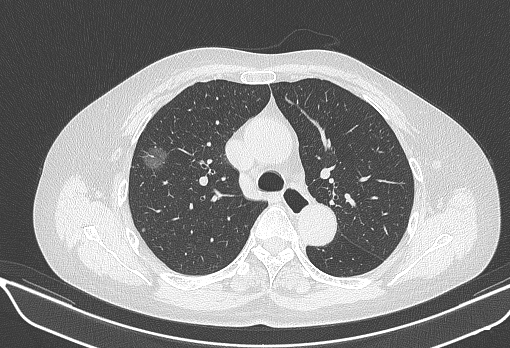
CT of the lungs, 6 axial slices from top to bottom, lung window (level -600, width 1500 HU).
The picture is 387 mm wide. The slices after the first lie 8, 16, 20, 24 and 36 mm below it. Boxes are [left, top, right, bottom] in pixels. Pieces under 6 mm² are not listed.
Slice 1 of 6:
There is a lesion within the right lung, with aerated lung around it, measuring about 25 by 22 mm on this slice. It lies within [140, 144, 170, 172].
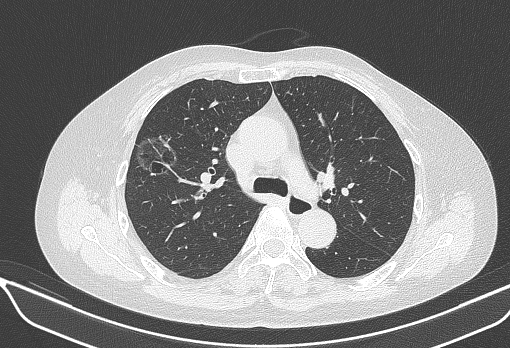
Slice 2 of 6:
The mass measures about 3.5 x 3.1 cm here. Location on the image: [138, 137, 178, 176].
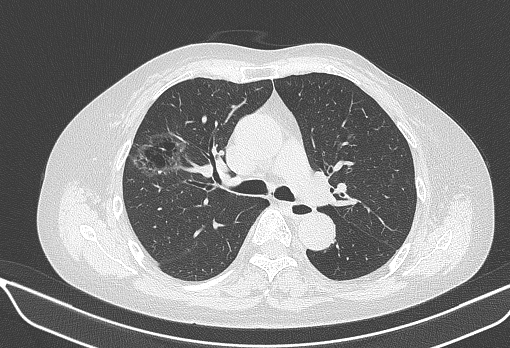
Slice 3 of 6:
This slice shows a mass in the mid right lung, surrounded by aerated lung, about 43 x 34 mm. Position: [136, 130, 187, 178].
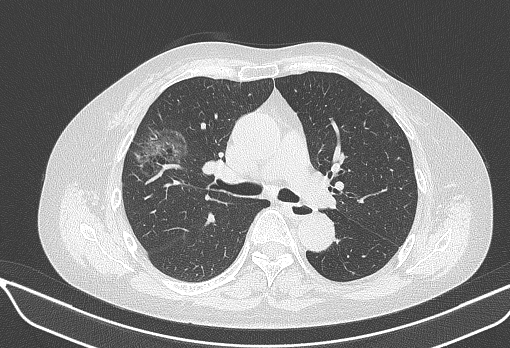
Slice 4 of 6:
At this level it is about 4.4 x 3.8 cm. Its bounding box is [135, 126, 187, 176].
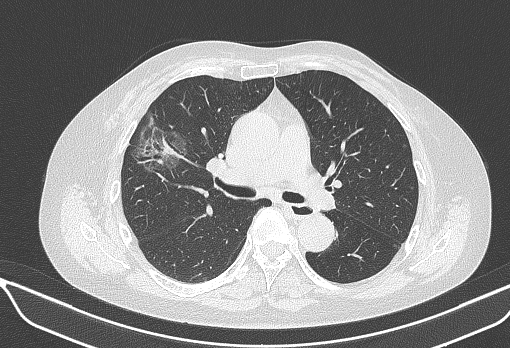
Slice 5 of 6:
It measures about 40 by 38 mm on this slice. Position: [136, 124, 186, 173].
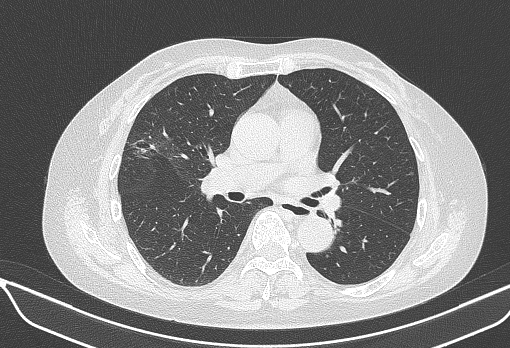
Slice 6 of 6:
The mass measures about 38 by 34 mm here. Its bounding box is [135, 124, 183, 166].
IMPRESSION: The mass measures 40 x 38 mm at its widest and spans 49 mm craniocaudally. Primary lung cancer should be considered.